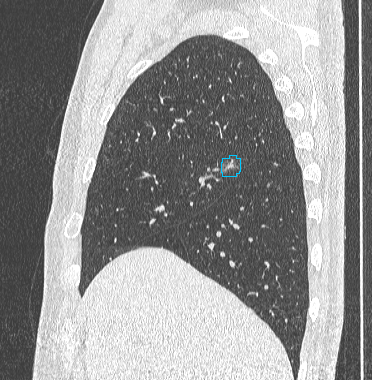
CT of the lungs, sagittal reformatted image through the right lung, lung window settings.
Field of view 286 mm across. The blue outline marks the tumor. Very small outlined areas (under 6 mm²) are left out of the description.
- Findings: Nodule in the mid right lung, surrounded by aerated lung, about 18 x 16 mm in this plane.
- Impression: Concerning for primary lung cancer.